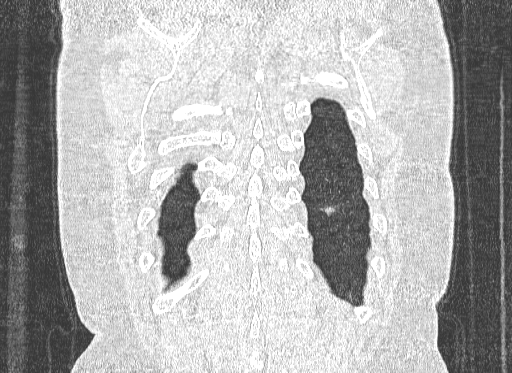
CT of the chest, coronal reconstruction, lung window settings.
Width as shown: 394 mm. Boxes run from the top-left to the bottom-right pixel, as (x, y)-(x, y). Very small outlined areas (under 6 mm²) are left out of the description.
Findings: There is a nodule in the lower left lung, surrounded by aerated lung, measuring about 1.8 x 1.3 cm on this plane. It lies within (319, 201)-(341, 216).
IMPRESSION: Primary lung cancer should be considered.